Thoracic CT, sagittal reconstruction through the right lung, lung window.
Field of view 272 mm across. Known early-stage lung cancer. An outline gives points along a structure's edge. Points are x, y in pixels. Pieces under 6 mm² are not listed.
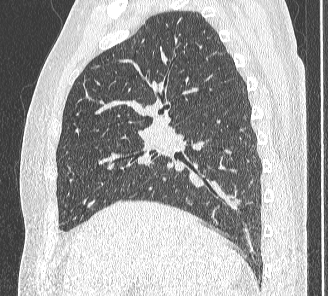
- Findings: A nodule is seen within the lower right lung, with aerated lung around it, posteriorly; it measures about 15 by 12 mm here.
- Position: Its outline runs through (235, 196) (239, 198) (240, 202) (240, 204) (238, 205) (239, 209) (238, 213) (233, 212) (232, 210) (227, 207) (226, 204) (227, 200).
- Impression: This is the known early-stage lung cancer.